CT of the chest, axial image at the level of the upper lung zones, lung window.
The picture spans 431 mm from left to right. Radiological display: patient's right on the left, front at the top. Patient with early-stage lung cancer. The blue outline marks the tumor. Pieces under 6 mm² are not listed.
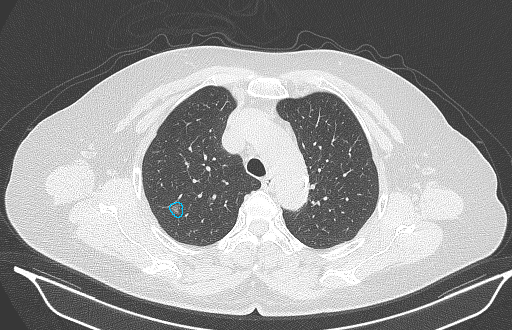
On this image: This slice shows a nodule within the upper right lung, with aerated lung around it, posteriorly, about 12 by 10 mm.
Conclusion: This is the known early-stage lung cancer.